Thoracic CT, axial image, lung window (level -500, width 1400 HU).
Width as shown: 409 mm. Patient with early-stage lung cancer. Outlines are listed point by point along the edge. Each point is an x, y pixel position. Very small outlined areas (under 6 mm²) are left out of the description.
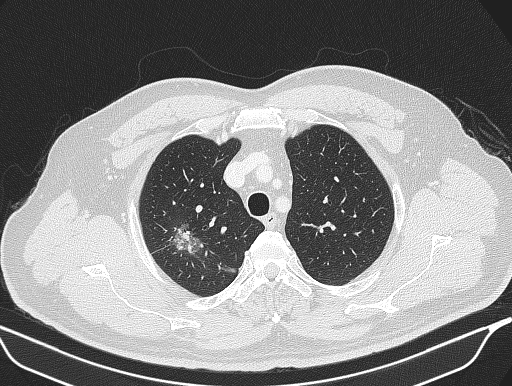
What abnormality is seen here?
There is a lesion in the upper right lung, surrounded by aerated lung, measuring about 27 by 20 mm on this slice. In keeping with the known early-stage lung cancer.
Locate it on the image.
Its edge follows (183, 223) (187, 225) (187, 227) (191, 232) (194, 233) (195, 239) (197, 238) (196, 236) (198, 234) (201, 236) (198, 240) (198, 242) (201, 244) (201, 246) (195, 252) (180, 249) (176, 246) (173, 241) (174, 239) (173, 229) (176, 228) (179, 224).